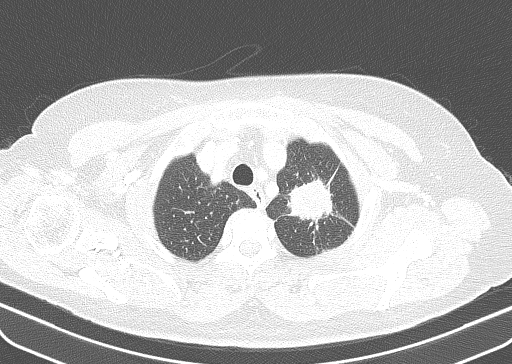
Thoracic CT, axial slice at the level of the upper lung zones, lung window.
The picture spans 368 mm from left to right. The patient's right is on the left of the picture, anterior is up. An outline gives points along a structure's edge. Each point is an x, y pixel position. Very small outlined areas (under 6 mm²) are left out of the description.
{"findings": "A solid mass is seen in the upper left lung; it measures about 35 by 31 mm here.", "position": "313,181 326,184 329,191 329,197 332,202 331,212 327,215 327,217 323,217 317,221 311,218 303,218 302,216 299,217 294,216 291,213 288,205 289,203 288,192 290,189 298,185 302,185.", "impression": "Concerning for primary lung cancer."}